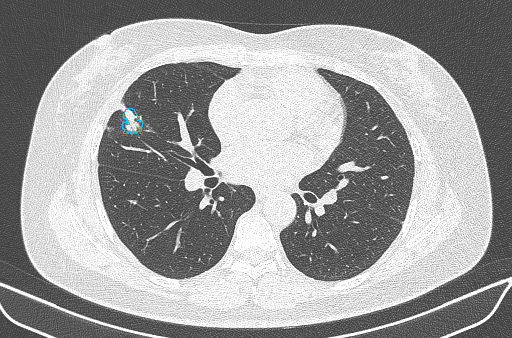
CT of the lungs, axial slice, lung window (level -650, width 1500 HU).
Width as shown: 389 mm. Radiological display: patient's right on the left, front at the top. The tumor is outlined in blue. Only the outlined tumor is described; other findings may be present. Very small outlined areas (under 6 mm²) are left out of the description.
On this image: This slice shows a solid nodule in the mid right lung, surrounded by aerated lung, anteriorly, about 1.9 x 1.6 cm.
Conclusion: Primary lung cancer should be considered.